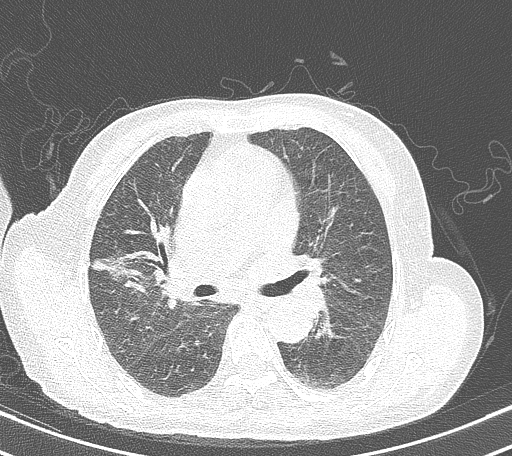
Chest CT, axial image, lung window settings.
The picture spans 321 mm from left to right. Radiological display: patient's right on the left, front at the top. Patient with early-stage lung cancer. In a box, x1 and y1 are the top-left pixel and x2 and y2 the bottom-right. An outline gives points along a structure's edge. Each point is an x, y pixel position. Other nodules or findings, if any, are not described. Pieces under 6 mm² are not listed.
The outlined tumor is cut in three separate parts on this slice. The tumor lies within the mid right lung. Part 1 measures about 10 x 5 mm. Part 2 measures about 8 x 4 mm. Part 3 measures about 6 x 3 mm. This slice lies near the upper end of the tumor. Part 1. Its edge follows 112,259 116,261 116,269 113,273 109,268 110,261. Part 2. Position: x1=123 y1=260 x2=128 y2=271. Part 3. It lies within x1=120 y1=271 x2=123 y2=279.